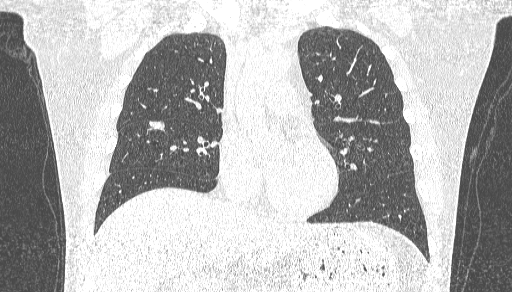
CT of the lungs, coronal reconstruction, lung window.
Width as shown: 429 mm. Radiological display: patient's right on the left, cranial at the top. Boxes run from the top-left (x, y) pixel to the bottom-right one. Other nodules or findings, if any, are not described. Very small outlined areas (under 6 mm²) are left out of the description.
Findings: A solid nodule is seen within the mid right lung, with aerated lung around it; it measures about 1.4 x 1.1 cm here. Its bounding box is (150, 119) to (164, 129).
Impression: Primary lung cancer should be considered.